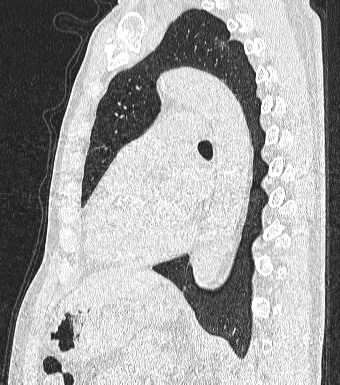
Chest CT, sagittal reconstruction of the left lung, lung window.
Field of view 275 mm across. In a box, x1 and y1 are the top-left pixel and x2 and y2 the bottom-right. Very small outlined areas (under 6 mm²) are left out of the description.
FINDINGS: This plane shows a nodule in the upper left lung, about 9 x 8 mm. This plane passes near the tumor's edge. Position: x1=217 y1=37 x2=225 y2=46.